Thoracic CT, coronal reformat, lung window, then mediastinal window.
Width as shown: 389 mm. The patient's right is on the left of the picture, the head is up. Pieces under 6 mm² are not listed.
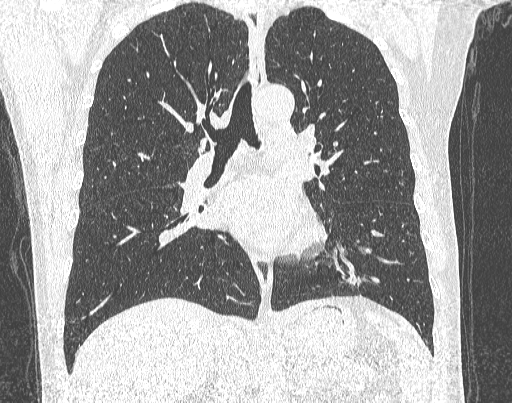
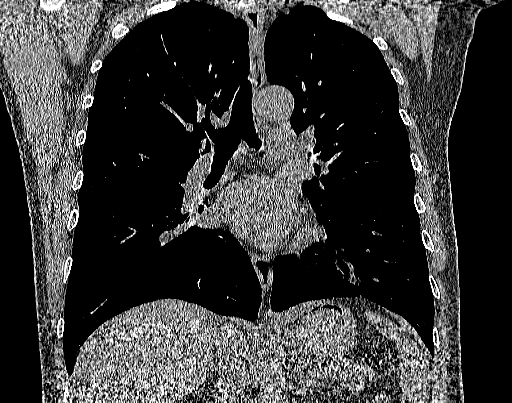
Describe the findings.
This plane shows a nodule within the lower left lung, with aerated lung around it, about 16 by 12 mm. Concerning for primary lung cancer.